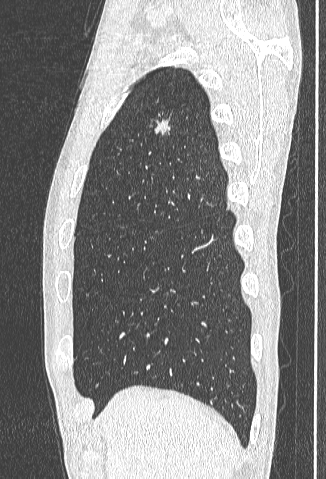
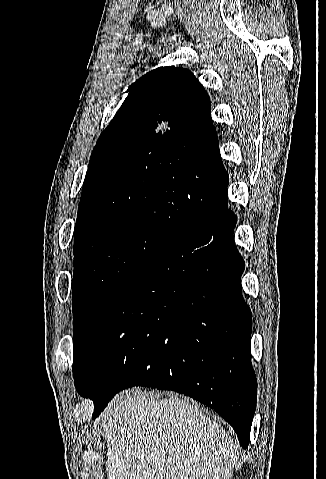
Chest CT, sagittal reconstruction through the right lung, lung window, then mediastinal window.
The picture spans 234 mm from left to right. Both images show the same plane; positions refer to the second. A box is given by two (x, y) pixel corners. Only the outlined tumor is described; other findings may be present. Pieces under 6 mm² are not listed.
On this image: Nodule within the upper right lung, with aerated lung around it, about 15 x 13 mm in this plane. Position: (156, 117)-(170, 135).
Conclusion: Concerning for primary lung cancer.